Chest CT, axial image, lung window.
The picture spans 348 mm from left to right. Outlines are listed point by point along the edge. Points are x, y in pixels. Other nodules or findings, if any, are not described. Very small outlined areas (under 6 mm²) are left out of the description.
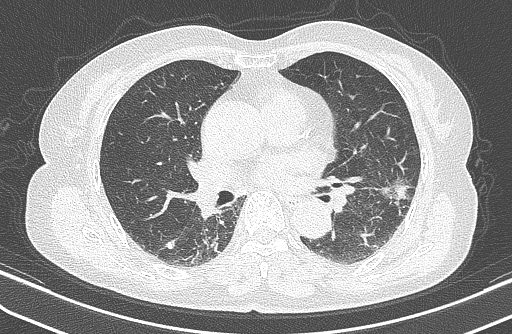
A nodule is seen within the left lung, with aerated lung around it; it measures about 20 by 18 mm here. Outline: 397,179 402,180 408,185 407,194 398,205 394,202 389,201 381,194 382,190 386,186 392,184. Primary lung cancer should be considered.